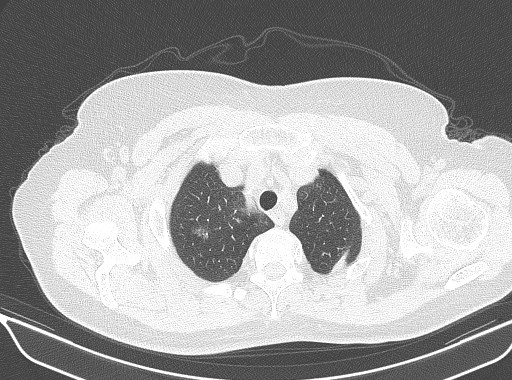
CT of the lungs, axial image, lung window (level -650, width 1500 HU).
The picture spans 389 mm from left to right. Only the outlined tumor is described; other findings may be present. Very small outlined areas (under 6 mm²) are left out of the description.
Nodule within the upper right lung, with aerated lung around it, about 16 by 16 mm in this plane. Primary lung cancer should be considered.